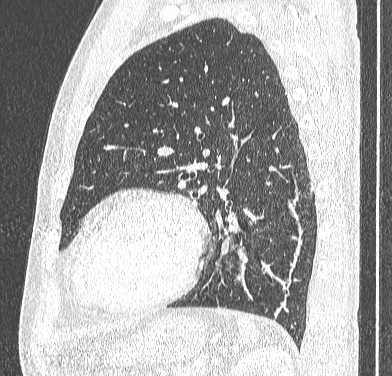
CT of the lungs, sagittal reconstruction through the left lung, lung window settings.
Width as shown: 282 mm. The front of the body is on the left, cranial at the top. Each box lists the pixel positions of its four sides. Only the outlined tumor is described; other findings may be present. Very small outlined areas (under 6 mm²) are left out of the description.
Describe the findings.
Two separate areas of tumor are outlined on this plane. The tumor lies in the left lung, surrounded by aerated lung. Part 1 measures about 6 by 5 mm. Part 2 measures about 6 x 5 mm. Only the margin of the tumor lies in this plane.
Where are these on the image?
Part 1. Its bounding box is left=229, top=120, right=234, bottom=126. Part 2. Its bounding box is left=230, top=134, right=235, bottom=140.